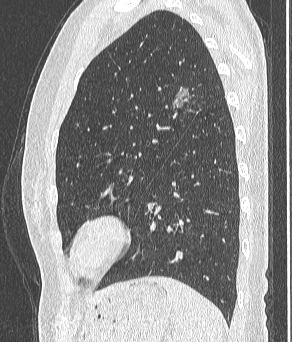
CT of the chest, sagittal reformatted image of the left lung, lung window.
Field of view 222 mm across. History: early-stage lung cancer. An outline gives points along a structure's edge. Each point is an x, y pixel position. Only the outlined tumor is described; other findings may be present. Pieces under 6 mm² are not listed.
- Findings: There is a nodule within the left lung, with aerated lung around it, toward the back, measuring about 21 x 14 mm on this plane.
- Position: Its outline runs through 189,88 190,88 190,91 188,92 188,94 190,96 190,103 185,104 183,110 174,110 173,100 175,99 178,90 188,90.
- Impression: In keeping with the known early-stage lung cancer.